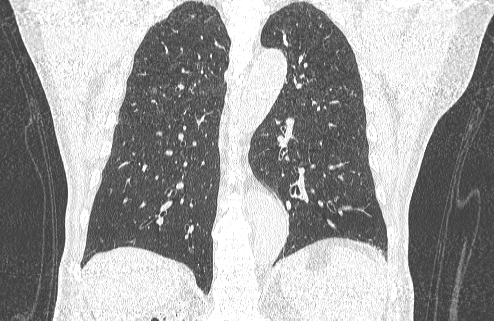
CT of the chest, coronal reformatted image, lung window (level -650, width 1500 HU).
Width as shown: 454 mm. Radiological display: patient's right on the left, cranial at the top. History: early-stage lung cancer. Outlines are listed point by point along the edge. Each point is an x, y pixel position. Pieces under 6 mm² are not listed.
On this image: There is a ground-glass nodule in the right lung, surrounded by aerated lung, measuring about 1.3 x 1.2 cm on this plane. Its edge follows 150,85 159,85 159,89 157,90 158,92 157,96 152,96 150,91.
IMPRESSION: In keeping with the known early-stage lung cancer.